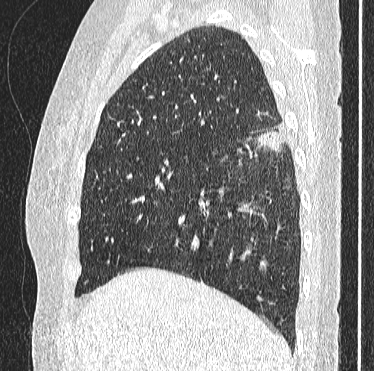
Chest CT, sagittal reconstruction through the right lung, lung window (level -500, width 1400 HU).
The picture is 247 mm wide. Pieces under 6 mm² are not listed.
Description: A solid nodule is seen within the mid right lung, posteriorly; it measures about 23 by 19 mm here.
Impression: Suspicious for primary lung cancer.